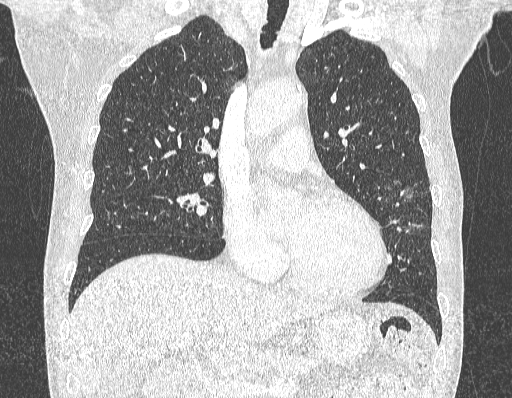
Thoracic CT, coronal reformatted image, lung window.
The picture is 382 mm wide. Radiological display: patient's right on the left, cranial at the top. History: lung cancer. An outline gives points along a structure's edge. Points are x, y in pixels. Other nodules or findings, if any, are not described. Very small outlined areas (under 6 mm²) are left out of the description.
FINDINGS: Lesion in the left lung, surrounded by aerated lung, about 1.3 x 1.0 cm in this plane. Only the margin of the tumor lies in this plane. Its outline runs through 400,186 407,186 409,188 408,201 406,201 404,197 399,196.